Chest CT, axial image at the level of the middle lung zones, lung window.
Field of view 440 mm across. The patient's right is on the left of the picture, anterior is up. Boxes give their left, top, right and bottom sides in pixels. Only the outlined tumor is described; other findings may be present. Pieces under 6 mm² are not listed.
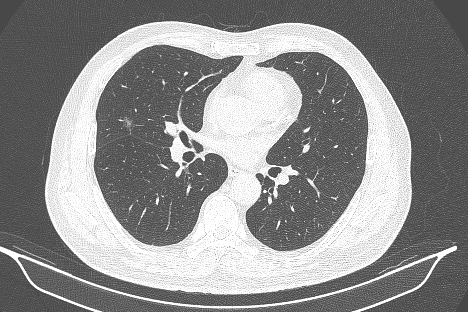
There is a ground-glass nodule within the mid right lung, with aerated lung around it, measuring about 12 by 11 mm on this slice. Position: left=123, top=120, right=134, bottom=130. Primary lung cancer should be considered.